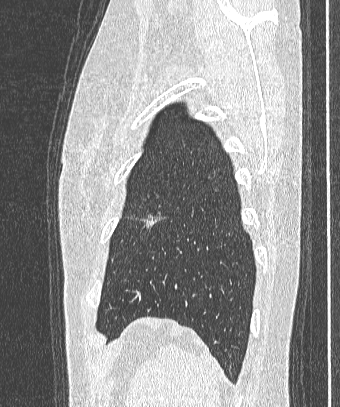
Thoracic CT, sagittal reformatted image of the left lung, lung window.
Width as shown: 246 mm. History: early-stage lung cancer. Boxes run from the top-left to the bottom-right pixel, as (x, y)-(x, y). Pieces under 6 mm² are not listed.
- Findings: Nodule in the left lung, surrounded by aerated lung, about 2.0 x 1.1 cm in this plane.
- Position: It lies within (141, 214)-(167, 228).
- Impression: In keeping with the known early-stage lung cancer.